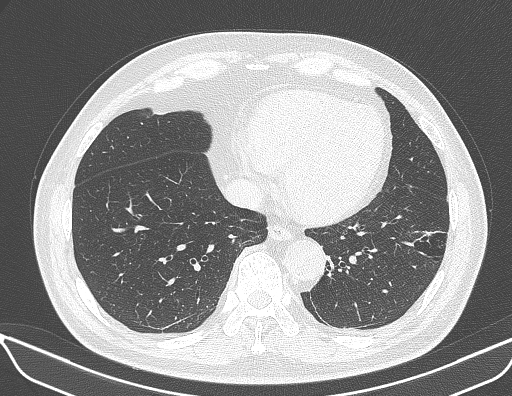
CT of the chest, transverse slice, lung window settings.
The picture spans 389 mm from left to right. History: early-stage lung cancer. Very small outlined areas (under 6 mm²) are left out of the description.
A mass is seen in the lower left lung; it measures about 31 by 28 mm here. This is the known early-stage lung cancer.